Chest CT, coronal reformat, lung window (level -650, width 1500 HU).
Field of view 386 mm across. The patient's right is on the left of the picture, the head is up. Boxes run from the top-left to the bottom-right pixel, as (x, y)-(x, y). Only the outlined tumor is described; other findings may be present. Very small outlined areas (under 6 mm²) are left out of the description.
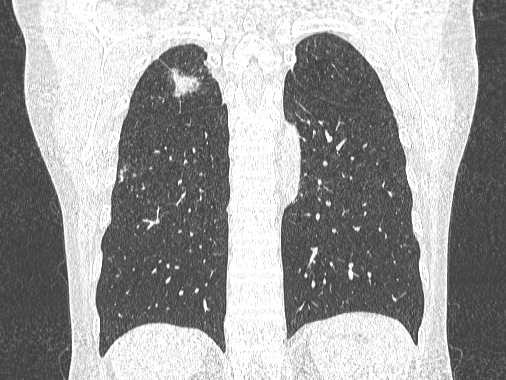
FINDINGS: There is a solid mass in the upper right lung, surrounded by aerated lung, measuring about 3.1 x 2.3 cm on this plane. Its bounding box is (169, 65)-(203, 96).
Impression: Primary lung cancer should be considered.